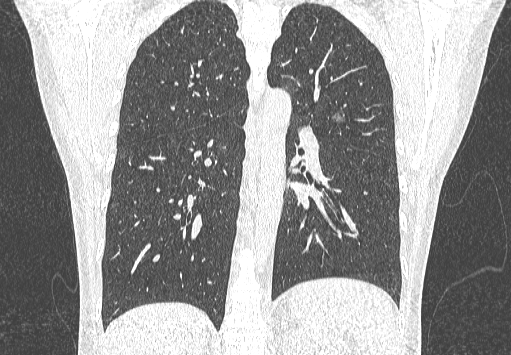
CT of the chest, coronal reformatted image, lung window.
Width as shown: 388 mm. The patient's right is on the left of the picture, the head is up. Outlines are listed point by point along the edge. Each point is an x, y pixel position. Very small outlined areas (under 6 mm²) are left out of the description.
FINDINGS: Nodule within the left lung, with aerated lung around it, about 12 x 9 mm in this plane. Its outline runs through (339, 109) (341, 109) (342, 111) (341, 116) (343, 120) (341, 123) (338, 123) (336, 120) (335, 121) (333, 120) (333, 116).
IMPRESSION: Suspicious for primary lung cancer.